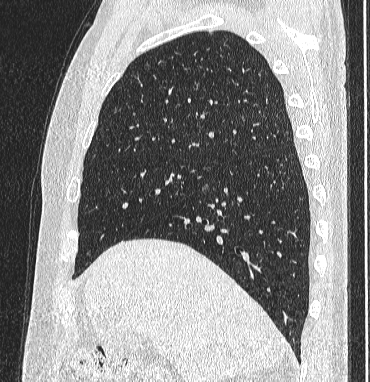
CT of the chest, sagittal reformat of the right lung, lung window (level -500, width 1400 HU).
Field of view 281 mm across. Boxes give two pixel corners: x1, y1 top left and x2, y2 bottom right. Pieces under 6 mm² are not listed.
Findings: A nodule is seen within the mid right lung, with aerated lung around it; it measures about 8 by 4 mm here. Only the margin of the tumor lies in this plane. Location on the image: x1=202 y1=184 x2=208 y2=191.